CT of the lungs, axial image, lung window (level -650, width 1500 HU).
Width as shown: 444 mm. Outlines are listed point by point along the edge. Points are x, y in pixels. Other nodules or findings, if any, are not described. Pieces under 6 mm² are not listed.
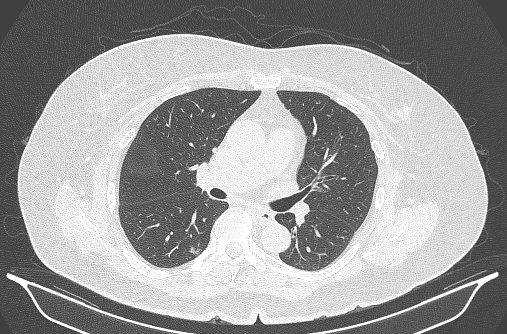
{"findings": "This slice shows a nodule in the mid right lung, posteriorly, about 12 x 8 mm.", "position": "Its outline runs through 191,247 194,248 198,247 201,250 198,254 194,254 189,251.", "impression": "Concerning for primary lung cancer."}